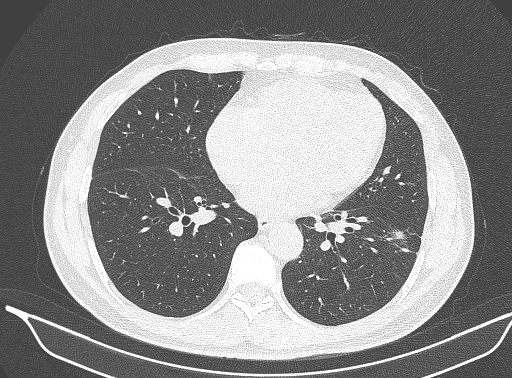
Chest CT, axial image, lung window settings.
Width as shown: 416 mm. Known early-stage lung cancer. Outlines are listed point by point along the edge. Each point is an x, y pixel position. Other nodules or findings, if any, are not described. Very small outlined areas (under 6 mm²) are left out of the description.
On this image: This slice shows a nodule within the left lung, with aerated lung around it, about 17 x 14 mm. Its edge follows 395,230 397,231 402,230 405,233 404,235 405,239 402,244 400,245 395,245 389,242 386,237 387,234.
IMPRESSION: In keeping with the known early-stage lung cancer.